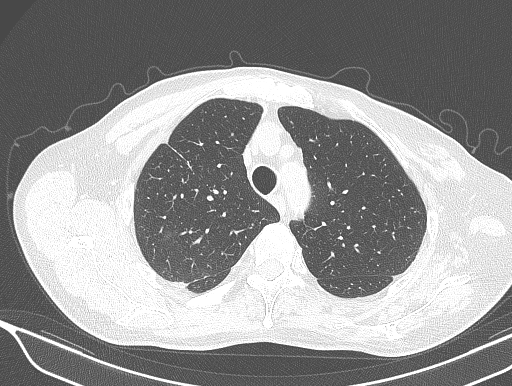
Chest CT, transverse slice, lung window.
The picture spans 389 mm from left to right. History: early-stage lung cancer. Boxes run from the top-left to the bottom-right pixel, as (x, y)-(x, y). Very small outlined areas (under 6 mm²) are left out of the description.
Nodule in the upper right lung, surrounded by aerated lung, about 9 x 6 mm in this plane. This slice lies near the lower end of the tumor. Position: (163, 231)-(170, 242).